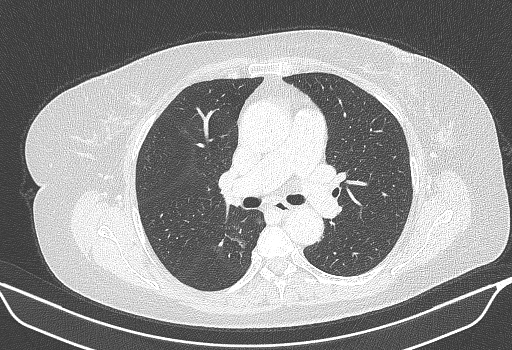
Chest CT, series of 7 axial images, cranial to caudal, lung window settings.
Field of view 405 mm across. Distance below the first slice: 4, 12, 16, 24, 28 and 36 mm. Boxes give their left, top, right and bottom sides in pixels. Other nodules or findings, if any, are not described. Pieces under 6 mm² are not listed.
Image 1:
A lesion is seen in the right lung, posteriorly; it measures about 24 by 17 mm here. The tumor is larger on the slices below. Location on the image: left=220, top=229, right=248, bottom=252.
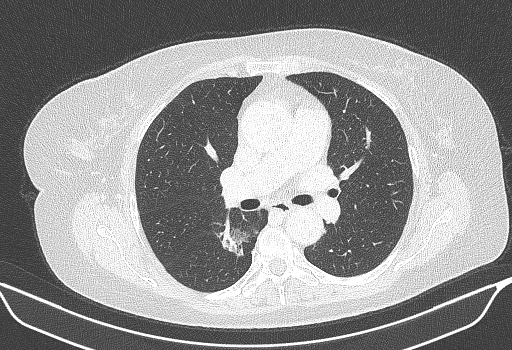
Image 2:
There is a lesion within the mid right lung, posteriorly, measuring about 28 x 24 mm on this slice. Its bounding box is left=220, top=228, right=254, bottom=256.
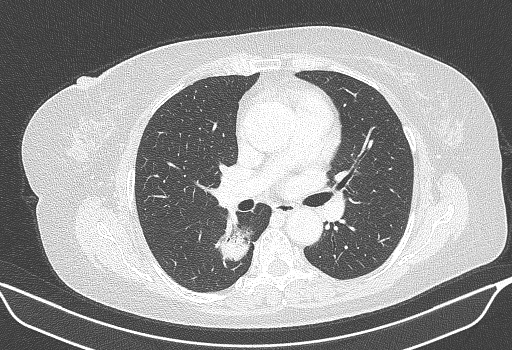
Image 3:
It measures about 3.1 x 2.6 cm on this slice. Its bounding box is left=216, top=226, right=250, bottom=261.
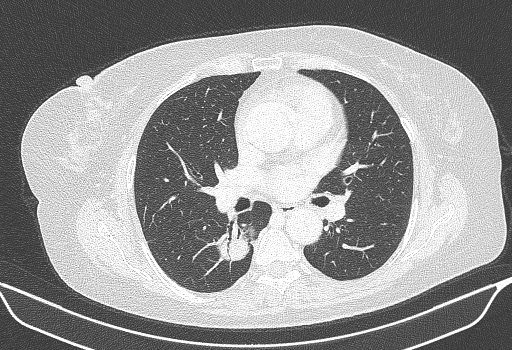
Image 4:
At this level it is about 34 x 27 mm. It lies within left=216, top=226, right=252, bottom=263.
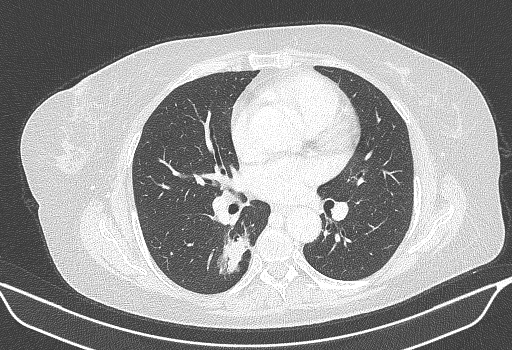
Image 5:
The solid mass measures about 3.5 x 2.1 cm here. Its bounding box is left=217, top=236, right=249, bottom=274.
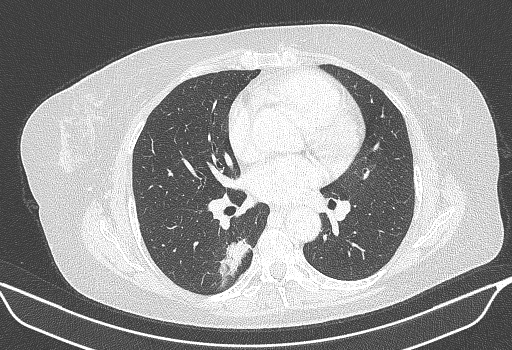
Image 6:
It measures about 3.4 x 2.1 cm on this slice. Position: left=220, top=241, right=250, bottom=276.
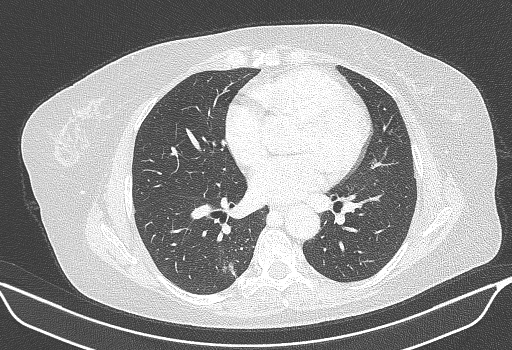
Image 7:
This slice shows a lesion in the mid right lung, surrounded by aerated lung, posteriorly, about 11 by 8 mm. This slice lies near the lower end of the tumor. Position: left=220, top=261, right=231, bottom=270.
Impression: Solid mass measuring 3.4 x 2.7 cm on its widest slice and 38 mm from top to bottom, volume about 16 mL. Primary lung cancer should be considered.